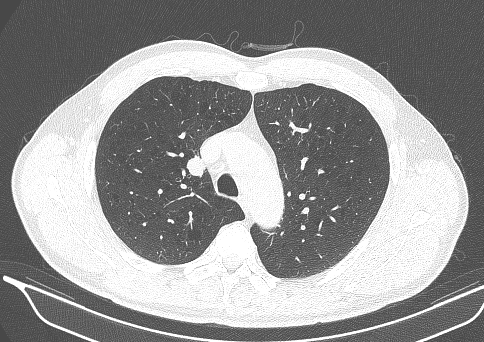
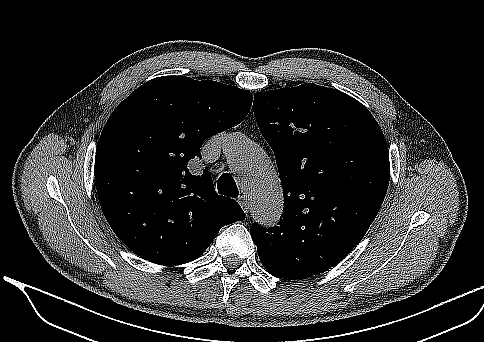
Thoracic CT, axial image, lung window, then mediastinal window.
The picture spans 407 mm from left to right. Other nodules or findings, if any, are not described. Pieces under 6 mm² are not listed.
Findings: This slice shows a solid nodule in the upper right lung, about 1.8 x 1.5 cm. It has a median CT number of about 15 HU.
Summary: Primary lung cancer should be considered.